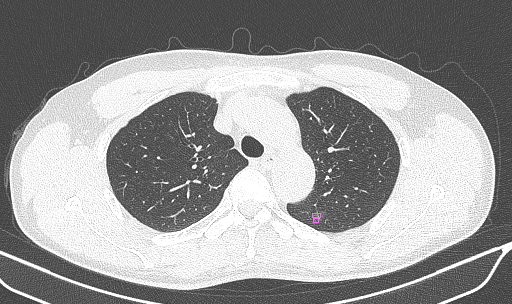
Thoracic CT, axial image, lung window settings.
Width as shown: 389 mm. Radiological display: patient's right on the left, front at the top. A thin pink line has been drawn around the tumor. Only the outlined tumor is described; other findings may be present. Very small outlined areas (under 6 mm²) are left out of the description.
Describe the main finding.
The outlined tumor is cut in two separate parts on this slice. The tumor lies in the upper left lung, surrounded by aerated lung, posteriorly. Part 1 measures about 6 x 4 mm. Part 2 measures about 4 x 3 mm. This slice lies near the upper end of the tumor.